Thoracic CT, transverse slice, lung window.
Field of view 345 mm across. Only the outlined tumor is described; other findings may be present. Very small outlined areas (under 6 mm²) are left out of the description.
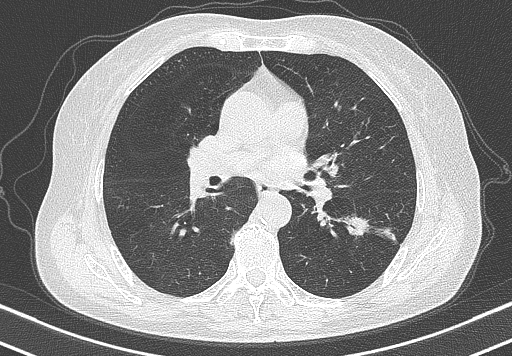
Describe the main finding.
There is a solid nodule within the mid left lung, with aerated lung around it, toward the back, measuring about 19 x 16 mm on this slice. Concerning for primary lung cancer.